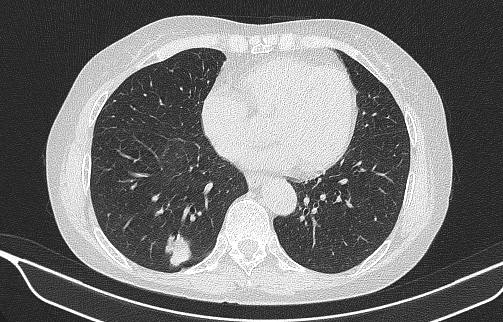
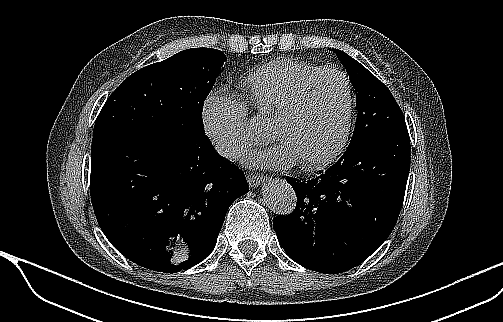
Thoracic CT, transverse slice through the lower lungs, lung window, then mediastinal window.
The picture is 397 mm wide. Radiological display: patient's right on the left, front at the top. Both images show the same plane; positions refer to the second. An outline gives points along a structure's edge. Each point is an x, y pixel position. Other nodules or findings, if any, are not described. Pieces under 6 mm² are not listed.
A nodule is seen in the lower right lung, surrounded by aerated lung, posteriorly; it measures about 25 by 23 mm here. Outline: (173, 235) (176, 237) (177, 236) (179, 237) (186, 236) (189, 240) (189, 252) (190, 253) (189, 259) (187, 261) (184, 260) (181, 261) (178, 265) (171, 263) (169, 261) (171, 256) (168, 253) (166, 254) (164, 252) (166, 249) (165, 247) (167, 240). Concerning for primary lung cancer.